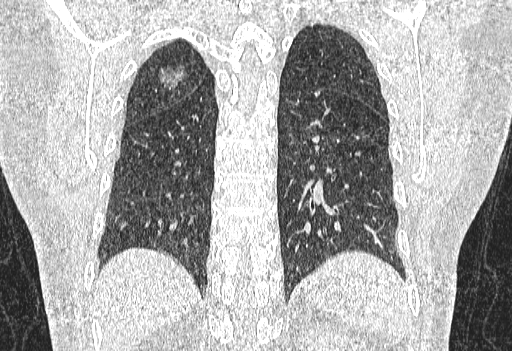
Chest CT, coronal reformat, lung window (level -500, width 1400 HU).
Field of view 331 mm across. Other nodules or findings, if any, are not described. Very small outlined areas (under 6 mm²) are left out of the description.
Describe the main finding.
This plane shows a nodule within the upper right lung, with aerated lung around it, about 2.0 x 1.9 cm. Concerning for primary lung cancer.